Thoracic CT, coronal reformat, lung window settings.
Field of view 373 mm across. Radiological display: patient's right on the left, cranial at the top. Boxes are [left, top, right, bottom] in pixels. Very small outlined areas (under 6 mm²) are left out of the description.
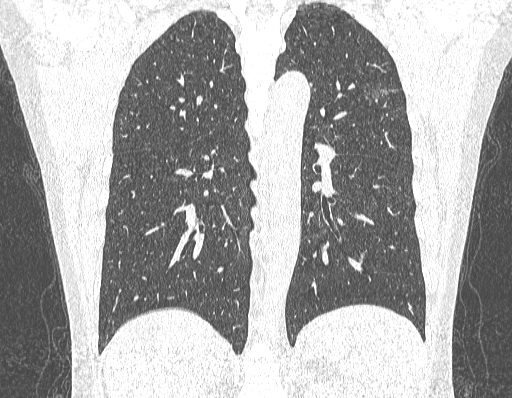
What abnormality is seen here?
There is a lesion within the upper left lung, with aerated lung around it, measuring about 25 x 16 mm on this plane. Primary lung cancer should be considered.
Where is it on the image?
It lies within [371, 81, 400, 105].